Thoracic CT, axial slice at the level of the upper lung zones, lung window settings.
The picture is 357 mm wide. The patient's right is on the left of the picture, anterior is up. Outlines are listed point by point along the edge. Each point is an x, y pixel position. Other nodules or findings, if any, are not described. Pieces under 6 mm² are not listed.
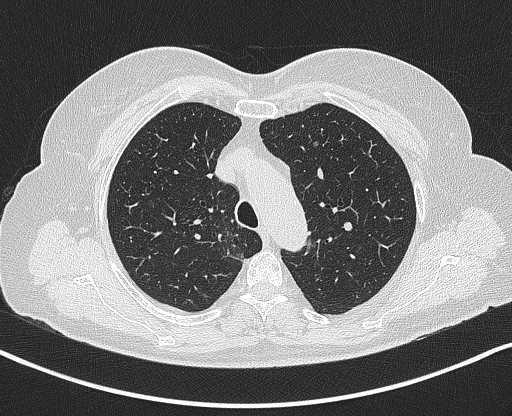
A lesion is seen in the upper right lung; it measures about 6 x 5 mm here. The tumor is larger on the slices above. Its outline runs through 233,242 236,242 238,244 236,248 233,248 231,246.